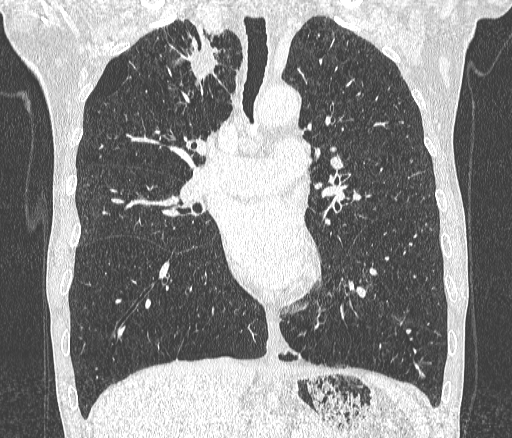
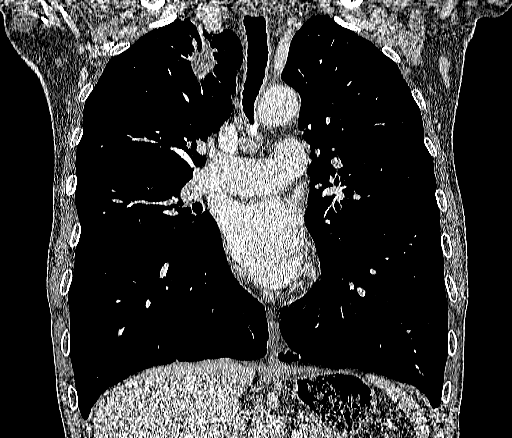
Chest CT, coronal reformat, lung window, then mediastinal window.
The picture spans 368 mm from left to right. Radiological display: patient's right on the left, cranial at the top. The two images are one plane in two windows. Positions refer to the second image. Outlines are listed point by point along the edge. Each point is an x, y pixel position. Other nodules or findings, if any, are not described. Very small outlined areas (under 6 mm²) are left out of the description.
There is a solid nodule in the upper right lung, measuring about 32 by 24 mm on this plane. It has a median density of about 25 HU. Its outline runs through (196, 38) (208, 40) (209, 44) (214, 47) (213, 56) (218, 61) (218, 64) (215, 67) (214, 77) (207, 76) (206, 74) (203, 77) (200, 77) (194, 76) (193, 74) (192, 65) (189, 63) (189, 58) (192, 57) (190, 52) (194, 49) (194, 47) (191, 45) (191, 42). Concerning for primary lung cancer.